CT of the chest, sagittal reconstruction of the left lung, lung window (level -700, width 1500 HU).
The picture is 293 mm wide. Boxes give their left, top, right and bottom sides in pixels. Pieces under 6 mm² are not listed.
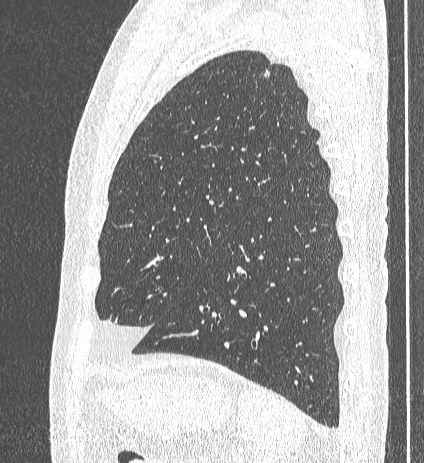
- Findings: This plane shows a nodule in the upper left lung, surrounded by aerated lung, about 7 by 5 mm. Only the margin of the tumor lies in this plane.
- Position: left=265, top=69, right=270, bottom=77.